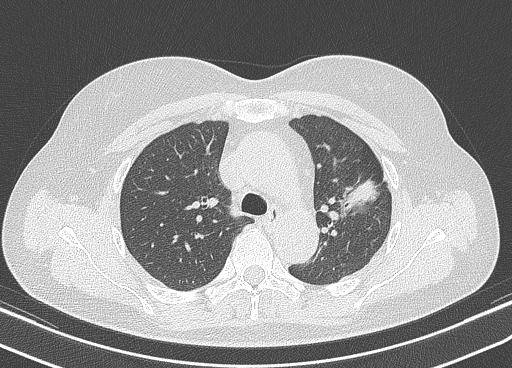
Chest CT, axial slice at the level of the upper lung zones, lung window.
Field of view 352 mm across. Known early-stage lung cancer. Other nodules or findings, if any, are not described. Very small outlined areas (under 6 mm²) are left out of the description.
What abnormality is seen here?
A mass is seen within the upper left lung, with aerated lung around it; it measures about 39 x 25 mm here. In keeping with the known early-stage lung cancer.